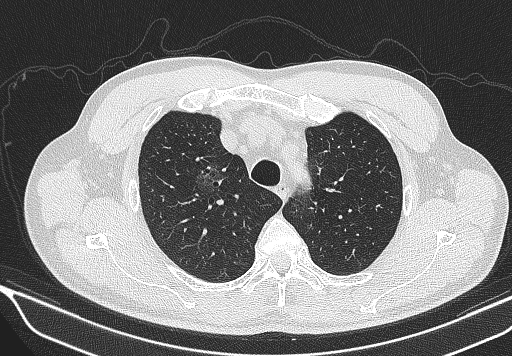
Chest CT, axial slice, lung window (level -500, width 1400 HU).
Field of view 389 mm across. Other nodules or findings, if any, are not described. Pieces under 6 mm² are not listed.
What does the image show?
There is a ground-glass nodule in the upper right lung, surrounded by aerated lung, measuring about 2.1 x 1.7 cm on this slice. Concerning for primary lung cancer.